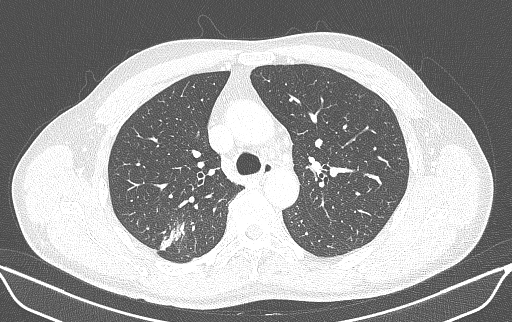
Chest CT, transverse slice, lung window (level -700, width 1500 HU).
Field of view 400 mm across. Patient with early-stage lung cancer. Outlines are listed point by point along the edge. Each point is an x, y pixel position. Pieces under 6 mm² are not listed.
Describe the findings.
This slice shows a mass within the right lung, with aerated lung around it, posteriorly, about 32 x 15 mm. In keeping with the known early-stage lung cancer.
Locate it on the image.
Its outline runs through (178, 222) (183, 225) (188, 223) (191, 226) (191, 231) (188, 236) (181, 239) (173, 239) (168, 244) (166, 249) (160, 251) (160, 243) (158, 238) (160, 236) (163, 237) (167, 233) (166, 231).